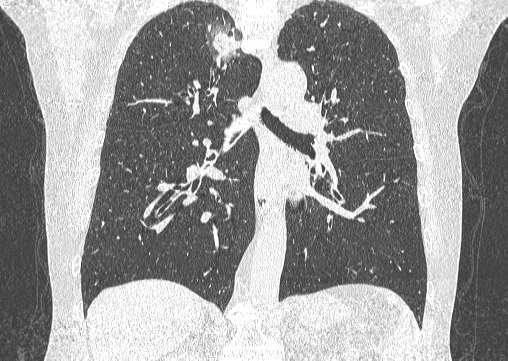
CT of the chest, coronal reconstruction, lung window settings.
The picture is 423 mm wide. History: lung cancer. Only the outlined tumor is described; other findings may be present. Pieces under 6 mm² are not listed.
On this image: This plane shows a mass within the upper right lung, about 41 x 31 mm.
Summary: This is the known lung cancer.